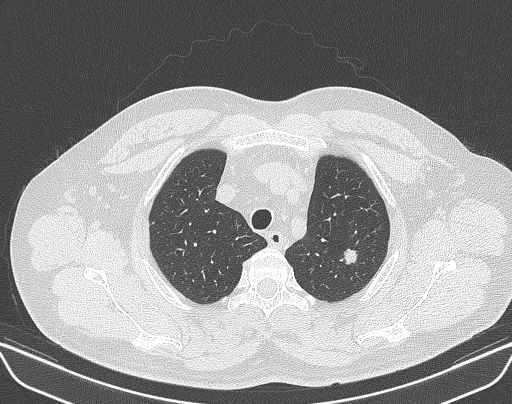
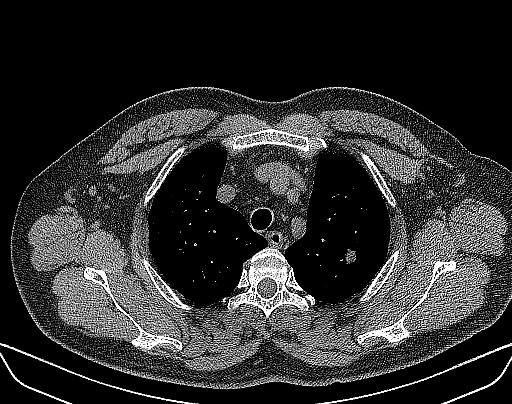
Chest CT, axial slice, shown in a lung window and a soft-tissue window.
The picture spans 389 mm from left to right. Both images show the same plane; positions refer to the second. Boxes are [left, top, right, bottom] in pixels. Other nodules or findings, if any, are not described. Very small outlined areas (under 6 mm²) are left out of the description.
On this image: A solid nodule is seen in the upper left lung, surrounded by aerated lung; it measures about 14 x 12 mm here. Position: [341, 248, 356, 265].
IMPRESSION: Concerning for primary lung cancer.